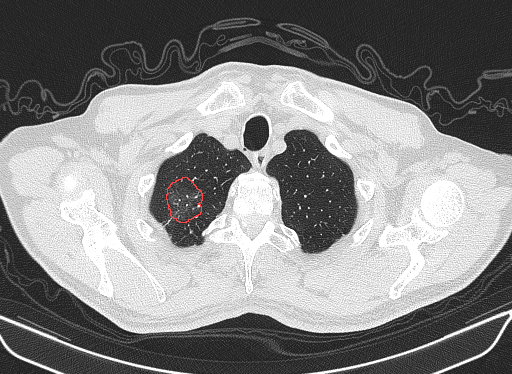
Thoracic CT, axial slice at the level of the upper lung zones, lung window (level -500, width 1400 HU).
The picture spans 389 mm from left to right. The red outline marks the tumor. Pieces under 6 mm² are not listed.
A mass is seen within the upper right lung, with aerated lung around it; it measures about 34 x 27 mm here. Suspicious for primary lung cancer.